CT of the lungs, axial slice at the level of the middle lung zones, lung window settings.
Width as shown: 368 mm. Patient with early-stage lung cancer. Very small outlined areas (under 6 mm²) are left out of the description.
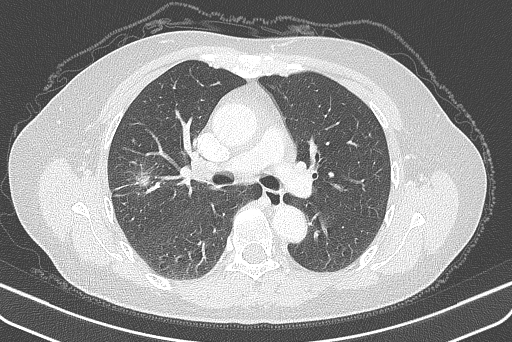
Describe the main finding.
This slice shows a nodule in the mid right lung, surrounded by aerated lung, about 15 x 9 mm. This slice lies near the lower end of the tumor.